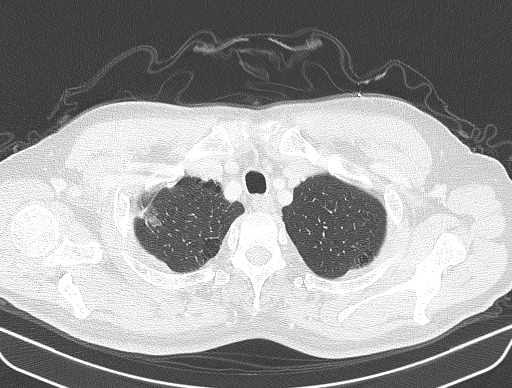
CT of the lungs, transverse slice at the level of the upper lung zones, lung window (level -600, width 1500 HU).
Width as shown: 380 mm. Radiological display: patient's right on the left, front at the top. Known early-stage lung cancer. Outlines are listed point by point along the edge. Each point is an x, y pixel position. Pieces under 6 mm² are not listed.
Description: This slice shows a lesion within the upper right lung, with aerated lung around it, about 2.1 x 1.1 cm. This slice lies near the upper end of the tumor. Its edge follows 150,203 160,223 159,229 157,226 154,228 151,226 149,224 148,218 144,218 149,217.